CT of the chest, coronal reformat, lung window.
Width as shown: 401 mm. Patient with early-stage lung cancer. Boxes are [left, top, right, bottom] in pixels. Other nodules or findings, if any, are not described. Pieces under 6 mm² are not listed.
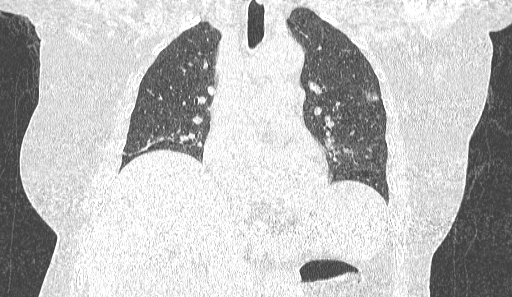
- Findings: This plane shows a nodule within the mid left lung, about 15 x 10 mm.
- Position: [362, 89, 379, 101].
- Impression: This is the known early-stage lung cancer.